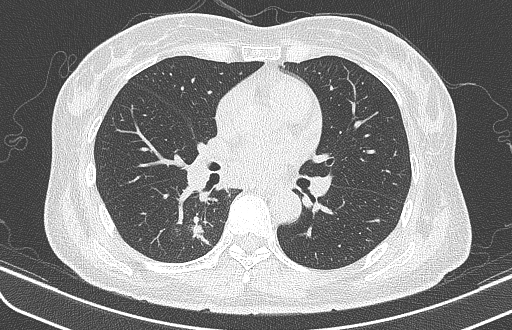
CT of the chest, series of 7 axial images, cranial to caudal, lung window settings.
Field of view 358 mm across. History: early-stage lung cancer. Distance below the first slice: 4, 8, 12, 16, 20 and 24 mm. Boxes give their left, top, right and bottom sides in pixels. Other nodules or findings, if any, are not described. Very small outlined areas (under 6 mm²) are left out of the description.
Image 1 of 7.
There is a nodule in the mid right lung, posteriorly, measuring about 18 by 13 mm on this slice. The tumor is larger on the slices below. Position: left=186, top=217, right=207, bottom=240.
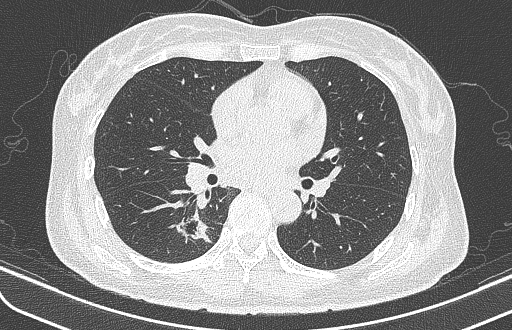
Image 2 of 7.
The nodule measures about 24 by 16 mm here. It lies within left=178, top=217, right=209, bottom=240.
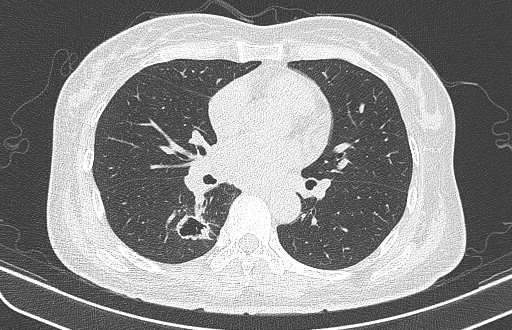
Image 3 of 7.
It measures about 2.7 x 2.0 cm on this slice. Location on the image: left=174, top=213, right=211, bottom=239.
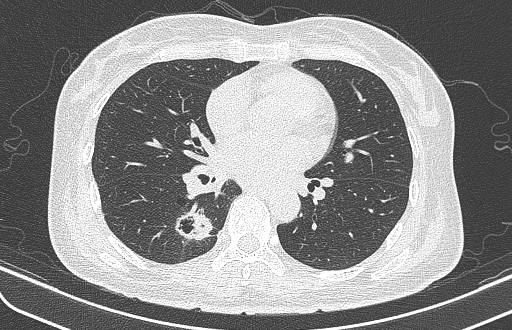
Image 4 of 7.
It measures about 30 x 25 mm on this slice. Location on the image: left=173, top=210, right=214, bottom=245.
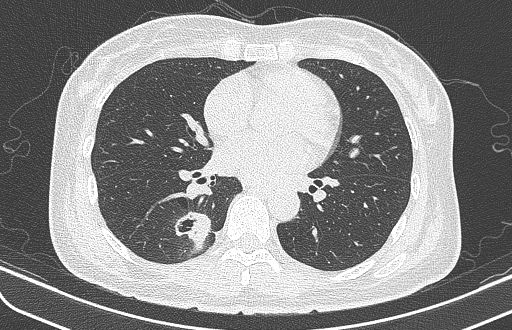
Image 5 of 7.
Nodule in the right lung, posteriorly, about 29 x 28 mm in this plane. Its bounding box is left=171, top=210, right=211, bottom=248.
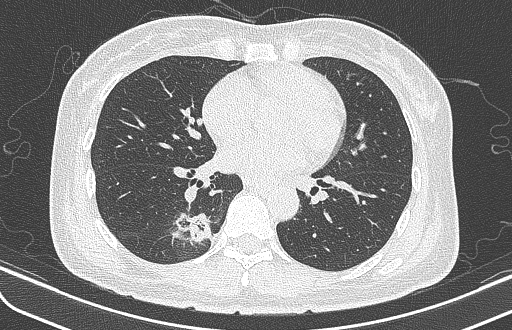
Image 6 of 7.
At this level it is about 28 by 24 mm. Its bounding box is left=173, top=213, right=212, bottom=242.
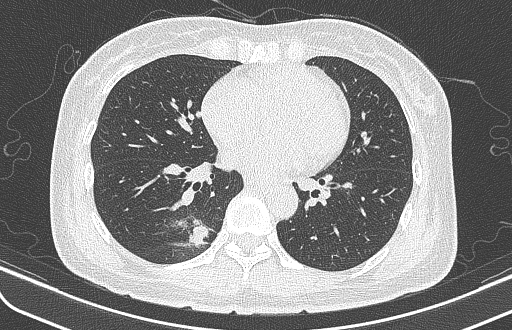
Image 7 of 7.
It measures about 23 x 18 mm on this slice. Position: left=178, top=217, right=207, bottom=241.
IMPRESSION: Nodule measuring 2.9 x 2.8 cm on its widest slice and 34 mm from top to bottom, volume about 9.7 mL. This is the known early-stage lung cancer.